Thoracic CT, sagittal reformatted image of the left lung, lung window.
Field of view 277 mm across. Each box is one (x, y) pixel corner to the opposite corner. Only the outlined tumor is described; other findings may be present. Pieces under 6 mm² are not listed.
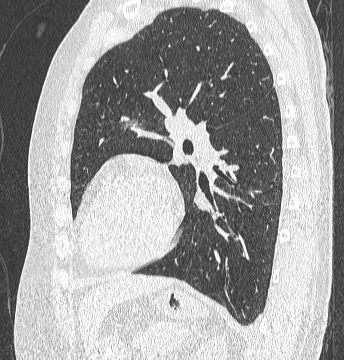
- Findings: Nodule in the mid left lung, surrounded by aerated lung, about 2.0 x 1.1 cm in this plane.
- Position: (121, 118) to (145, 130).
- Impression: Primary lung cancer should be considered.